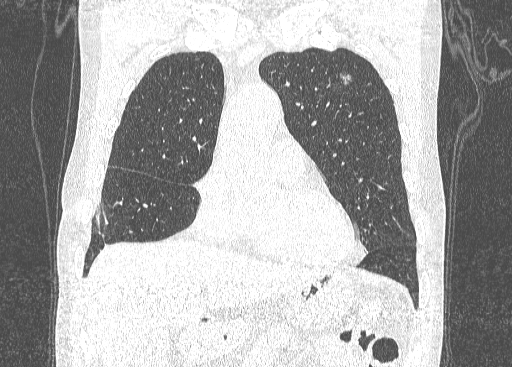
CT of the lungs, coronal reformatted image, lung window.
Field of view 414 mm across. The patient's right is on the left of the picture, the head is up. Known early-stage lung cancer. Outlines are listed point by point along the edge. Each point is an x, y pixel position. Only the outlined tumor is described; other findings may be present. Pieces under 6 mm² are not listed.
On this image: There is a nodule in the upper left lung, surrounded by aerated lung, measuring about 13 by 11 mm on this plane. Outline: 346,72 348,72 352,75 352,79 347,86 344,86 341,81 340,75 341,74 344,75.
Impression: This is the known early-stage lung cancer.